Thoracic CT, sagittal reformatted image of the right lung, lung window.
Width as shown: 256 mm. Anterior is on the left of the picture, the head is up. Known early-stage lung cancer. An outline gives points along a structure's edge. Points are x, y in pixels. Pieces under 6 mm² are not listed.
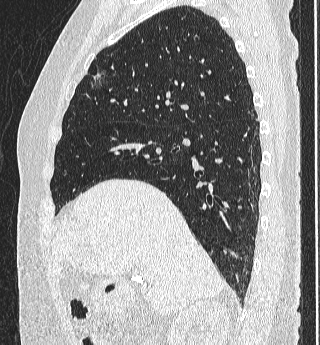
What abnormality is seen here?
This plane shows a pure ground-glass nodule in the upper right lung, surrounded by aerated lung, toward the front, about 2.0 x 1.6 cm. In keeping with the known early-stage lung cancer.
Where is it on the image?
Its edge follows (96, 67) (98, 69) (101, 67) (102, 69) (104, 69) (106, 71) (105, 74) (106, 84) (103, 85) (102, 89) (100, 90) (94, 89) (87, 81) (88, 79) (91, 78) (92, 70) (95, 69).